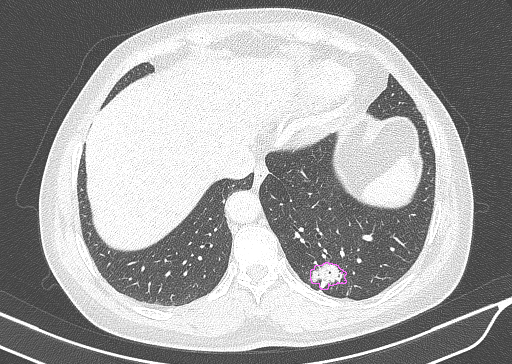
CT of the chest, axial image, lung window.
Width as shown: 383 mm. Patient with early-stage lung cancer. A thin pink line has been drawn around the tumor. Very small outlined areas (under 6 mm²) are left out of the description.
On this image: Lesion within the lower left lung, with aerated lung around it, posteriorly, about 2.7 x 2.0 cm in this plane.
Impression: This is the known early-stage lung cancer.